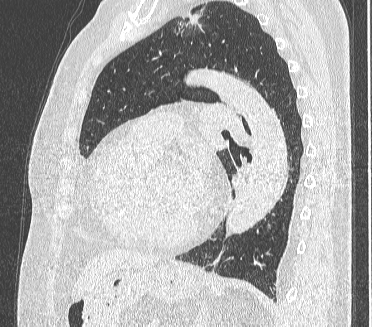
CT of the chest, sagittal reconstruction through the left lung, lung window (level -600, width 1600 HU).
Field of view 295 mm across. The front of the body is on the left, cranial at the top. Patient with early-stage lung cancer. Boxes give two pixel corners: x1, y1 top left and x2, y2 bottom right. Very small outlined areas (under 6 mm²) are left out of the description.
Findings: There is a mass within the upper left lung, anteriorly, measuring about 3.1 x 2.2 cm on this plane. Location on the image: x1=174 y1=10 x2=206 y2=41.
Summary: This is the known early-stage lung cancer.